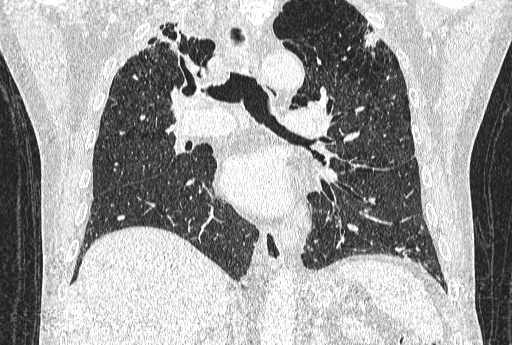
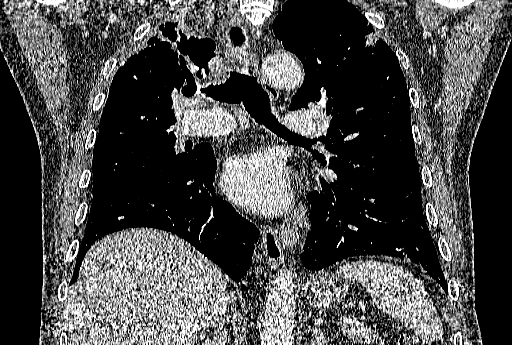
Thoracic CT, coronal reformatted image, lung window, then mediastinal window.
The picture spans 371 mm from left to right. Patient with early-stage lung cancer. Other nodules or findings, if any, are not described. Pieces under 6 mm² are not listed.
FINDINGS: Solid nodule in the upper left lung, about 16 x 13 mm in this plane. It has a median CT number of about 30 HU.
Summary: In keeping with the known early-stage lung cancer.